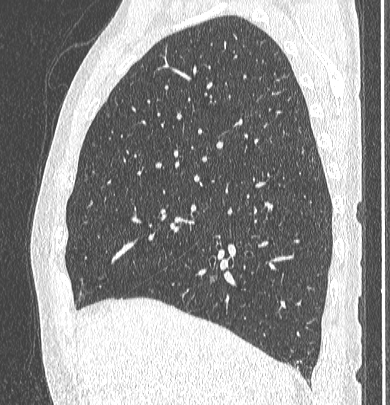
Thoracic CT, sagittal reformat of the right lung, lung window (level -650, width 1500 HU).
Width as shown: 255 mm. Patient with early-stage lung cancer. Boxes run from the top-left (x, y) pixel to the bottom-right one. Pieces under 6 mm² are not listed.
- Findings: There is a nodule in the lower right lung, surrounded by aerated lung, measuring about 7 x 6 mm on this plane. This plane passes near the tumor's edge.
- Position: (211, 275) to (218, 282).